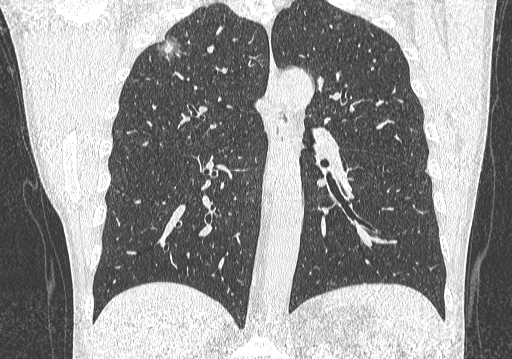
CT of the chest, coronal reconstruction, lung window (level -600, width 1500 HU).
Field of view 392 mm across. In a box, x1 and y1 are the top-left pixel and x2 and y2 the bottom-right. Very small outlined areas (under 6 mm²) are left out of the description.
Description: Nodule in the upper right lung, about 2.2 x 1.8 cm in this plane. Its bounding box is x1=158 y1=35 x2=180 y2=60.
IMPRESSION: Primary lung cancer should be considered.